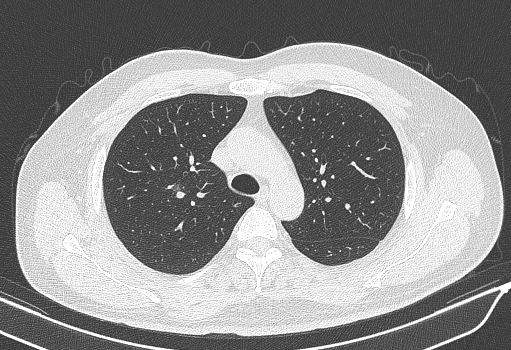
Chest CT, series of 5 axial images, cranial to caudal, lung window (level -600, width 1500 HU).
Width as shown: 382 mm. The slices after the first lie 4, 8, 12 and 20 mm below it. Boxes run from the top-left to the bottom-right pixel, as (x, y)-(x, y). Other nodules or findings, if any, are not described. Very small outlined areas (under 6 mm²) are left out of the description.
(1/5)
Nodule in the upper right lung, surrounded by aerated lung, about 9 x 8 mm in this plane. The tumor is larger on the slices below. It lies within (171, 184)-(182, 194).
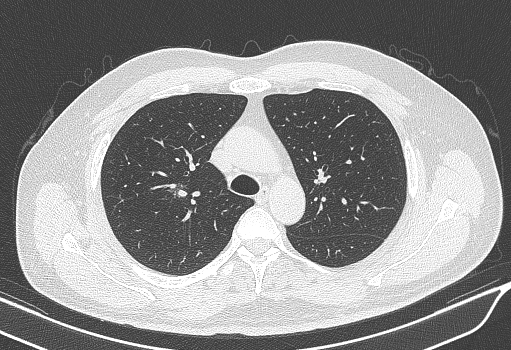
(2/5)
At this level it is about 16 x 12 mm.
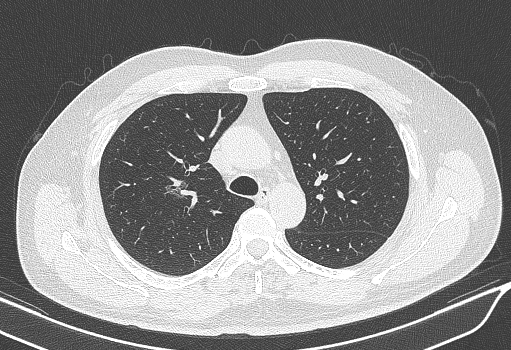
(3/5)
This slice shows a nodule within the right lung, with aerated lung around it, about 18 x 15 mm.
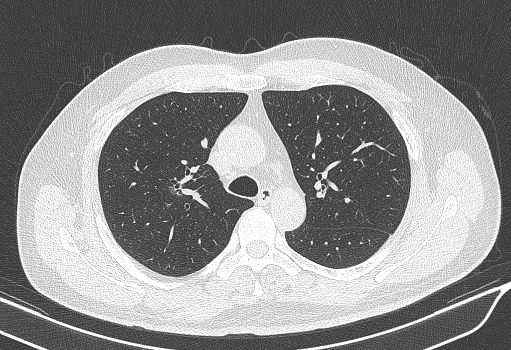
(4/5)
The nodule measures about 14 by 13 mm here. Position: (168, 181)-(185, 197).
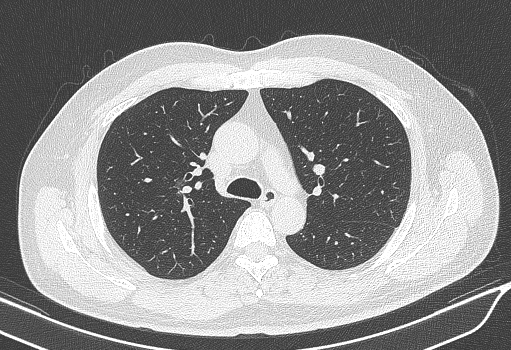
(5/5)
At this level it is about 15 by 11 mm.
IMPRESSION: The nodule measures 18 by 15 mm at its widest and spans 28 mm craniocaudally. Concerning for primary lung cancer.